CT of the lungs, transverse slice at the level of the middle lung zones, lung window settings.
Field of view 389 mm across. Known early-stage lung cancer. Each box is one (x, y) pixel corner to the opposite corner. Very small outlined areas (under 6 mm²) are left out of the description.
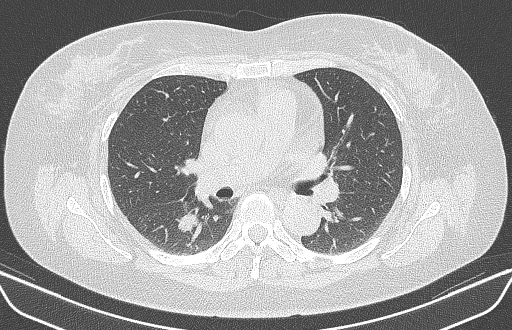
A solid nodule is seen within the mid right lung, with aerated lung around it, toward the back; it measures about 1.9 x 1.3 cm here. Its bounding box is (177, 212) to (198, 232). In keeping with the known early-stage lung cancer.